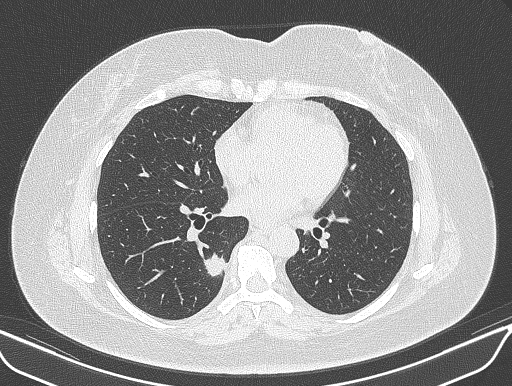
CT of the lungs, axial slice, lung window settings.
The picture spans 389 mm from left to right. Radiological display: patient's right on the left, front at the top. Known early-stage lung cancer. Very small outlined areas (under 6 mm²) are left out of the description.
Description: A solid nodule is seen in the right lung, toward the back; it measures about 19 x 19 mm here.
Impression: This is the known early-stage lung cancer.